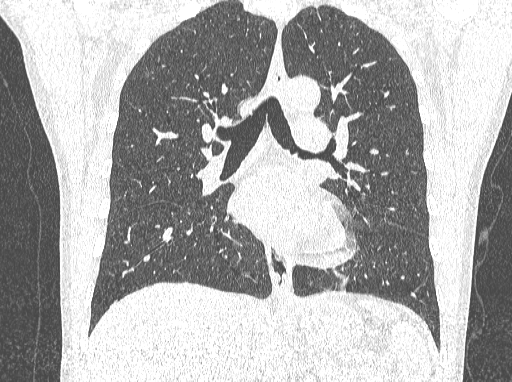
Chest CT, coronal reconstruction, lung window (level -700, width 1500 HU).
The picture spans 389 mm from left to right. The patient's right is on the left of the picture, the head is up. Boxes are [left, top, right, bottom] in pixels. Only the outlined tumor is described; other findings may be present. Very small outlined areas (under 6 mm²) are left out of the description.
There is a nodule in the upper right lung, surrounded by aerated lung, measuring about 11 by 6 mm on this plane. This plane passes near the tumor's edge. Position: [142, 70, 151, 81].